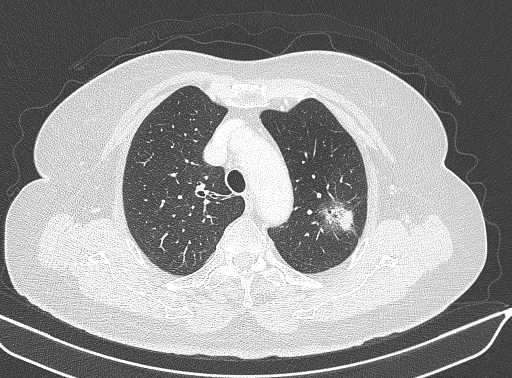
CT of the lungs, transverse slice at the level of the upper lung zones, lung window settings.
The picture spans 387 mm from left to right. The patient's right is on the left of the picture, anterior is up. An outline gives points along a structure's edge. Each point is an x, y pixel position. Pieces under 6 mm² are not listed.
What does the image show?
A mass is seen in the upper left lung, surrounded by aerated lung; it measures about 31 x 30 mm here. Primary lung cancer should be considered.
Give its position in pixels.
Its outline runs through 333,197 339,197 342,201 348,203 354,213 354,224 351,230 338,235 326,234 320,230 317,224 318,217 317,212 319,207 325,202 330,203.